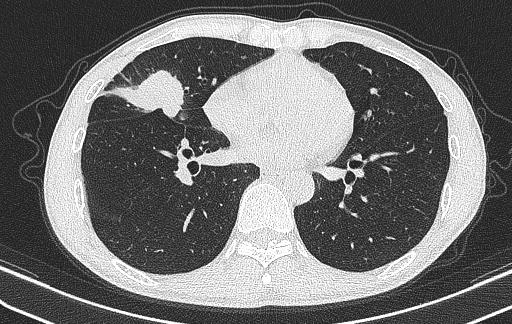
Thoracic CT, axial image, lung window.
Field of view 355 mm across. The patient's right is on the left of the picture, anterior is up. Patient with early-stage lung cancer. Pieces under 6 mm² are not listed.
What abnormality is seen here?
A solid mass is seen within the right lung, with aerated lung around it, toward the front; it measures about 4.0 x 3.5 cm here. In keeping with the known early-stage lung cancer.